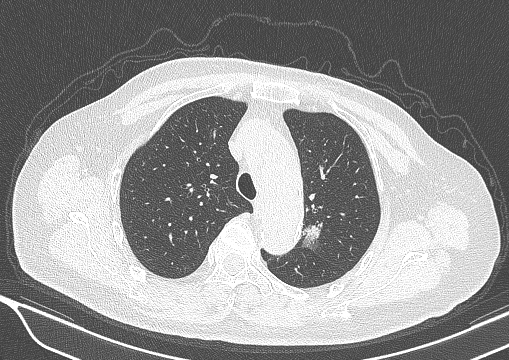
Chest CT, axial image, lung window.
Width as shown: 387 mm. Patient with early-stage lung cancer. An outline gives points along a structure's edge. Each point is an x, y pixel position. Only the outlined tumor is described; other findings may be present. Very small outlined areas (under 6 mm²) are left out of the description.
Nodule in the upper left lung, toward the back, about 23 by 16 mm in this plane. Its outline runs through 318,223 321,224 322,226 322,234 319,243 313,247 304,248 301,243 303,238 302,235 303,230 309,226 315,225. In keeping with the known early-stage lung cancer.